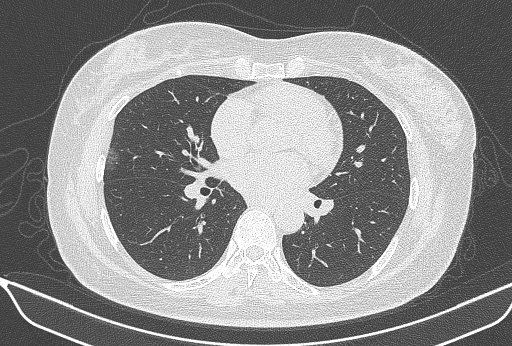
Thoracic CT, axial slice through the mid lungs, lung window (level -600, width 1600 HU).
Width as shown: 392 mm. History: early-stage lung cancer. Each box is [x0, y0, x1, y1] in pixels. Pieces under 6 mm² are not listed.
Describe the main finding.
This slice shows a nodule in the mid right lung, about 1.7 x 1.1 cm. In keeping with the known early-stage lung cancer.
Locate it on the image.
Its bounding box is [106, 150, 119, 170].